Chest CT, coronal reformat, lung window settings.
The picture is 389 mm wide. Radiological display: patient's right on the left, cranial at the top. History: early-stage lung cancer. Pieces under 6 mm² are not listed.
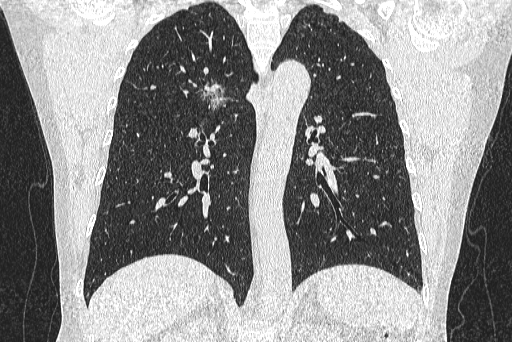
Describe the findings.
A nodule is seen within the right lung; it measures about 29 by 22 mm here. In keeping with the known early-stage lung cancer.